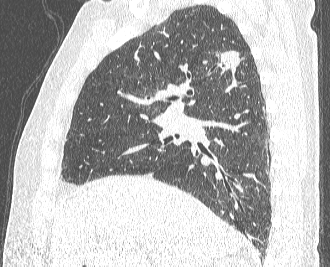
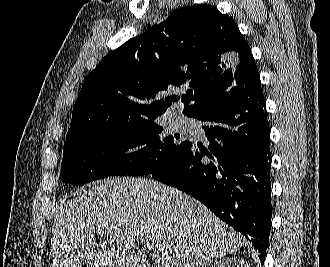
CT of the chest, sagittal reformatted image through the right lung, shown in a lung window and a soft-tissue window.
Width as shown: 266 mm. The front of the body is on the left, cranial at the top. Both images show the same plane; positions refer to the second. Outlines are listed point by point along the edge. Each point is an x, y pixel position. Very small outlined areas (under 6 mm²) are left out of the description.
There is a solid lesion in the upper right lung, surrounded by aerated lung, toward the back, measuring about 2.2 x 1.7 cm on this plane. Its edge follows 229,51 234,52 237,51 239,53 239,56 243,58 243,61 240,62 239,65 234,70 231,70 229,72 222,72 221,68 217,65 217,63 219,61 221,53. Primary lung cancer should be considered.